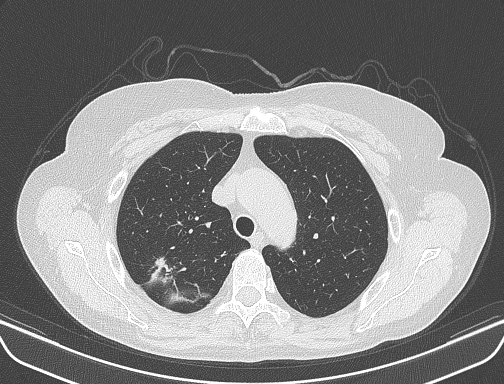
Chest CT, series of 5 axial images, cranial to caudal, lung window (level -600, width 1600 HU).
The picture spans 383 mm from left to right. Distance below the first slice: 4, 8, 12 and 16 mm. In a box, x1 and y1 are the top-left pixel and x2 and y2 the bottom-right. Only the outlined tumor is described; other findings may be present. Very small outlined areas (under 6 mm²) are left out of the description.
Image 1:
Nodule in the upper right lung, surrounded by aerated lung, toward the back, about 2.6 x 1.9 cm in this plane.
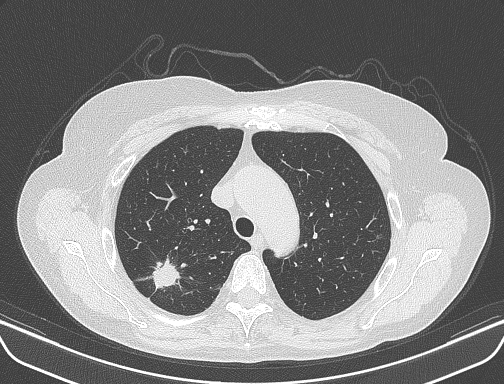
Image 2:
The solid nodule measures about 25 by 22 mm here.
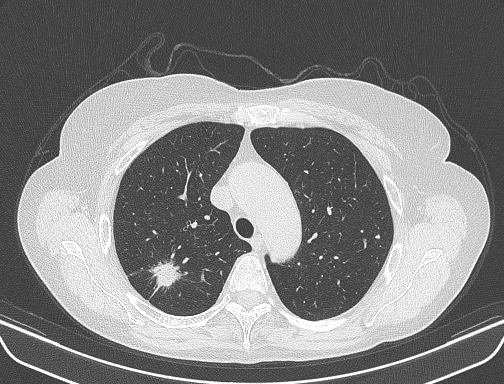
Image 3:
The solid nodule measures about 23 x 22 mm here.
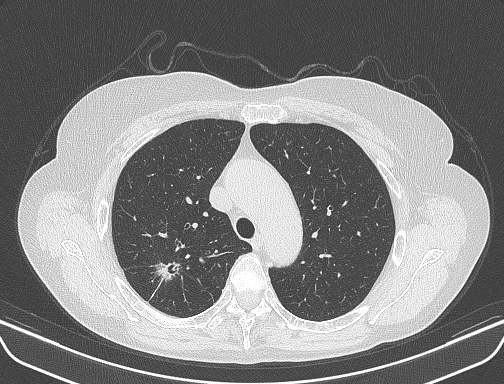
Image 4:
It measures about 21 by 19 mm on this slice.
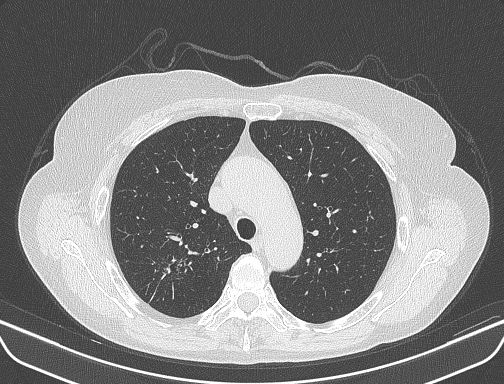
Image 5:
At this level it is about 13 by 11 mm. The tumor is larger on the slices above. Location on the image: x1=163 y1=261 x2=179 y2=273.
Impression: The solid nodule measures 25 x 22 mm at its widest and spans 21 mm craniocaudally. Primary lung cancer should be considered.